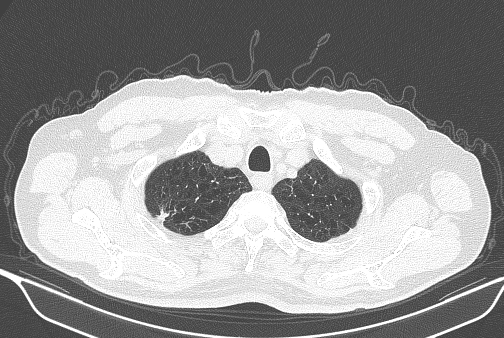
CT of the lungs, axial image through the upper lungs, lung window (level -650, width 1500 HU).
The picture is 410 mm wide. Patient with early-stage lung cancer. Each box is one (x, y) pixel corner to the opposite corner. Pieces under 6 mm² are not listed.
There is a nodule within the upper right lung, measuring about 8 x 7 mm on this slice. This slice lies near the upper end of the tumor. Position: (159, 213) to (168, 221).